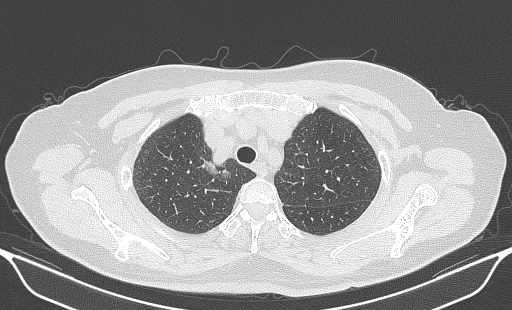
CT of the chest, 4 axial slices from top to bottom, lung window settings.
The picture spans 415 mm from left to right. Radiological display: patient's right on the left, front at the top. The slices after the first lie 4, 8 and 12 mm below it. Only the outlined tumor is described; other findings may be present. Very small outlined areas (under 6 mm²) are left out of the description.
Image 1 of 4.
A nodule is seen in the upper right lung; it measures about 27 x 14 mm here.
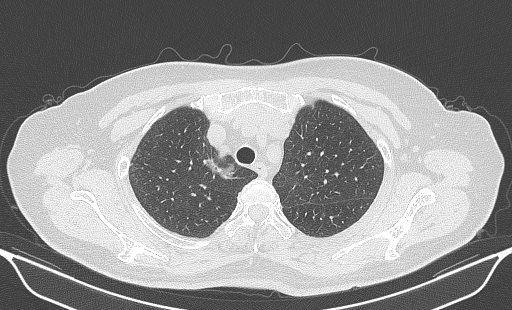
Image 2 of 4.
Nodule within the upper right lung, about 2.7 x 1.6 cm in this plane.
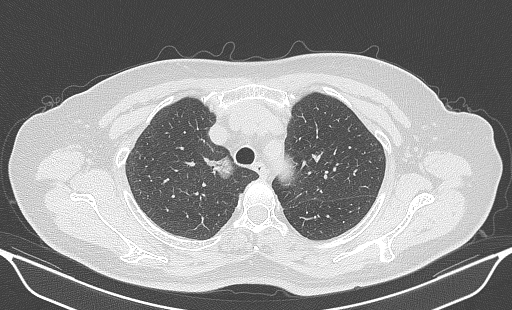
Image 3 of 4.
A nodule is seen in the upper right lung; it measures about 26 x 19 mm here.
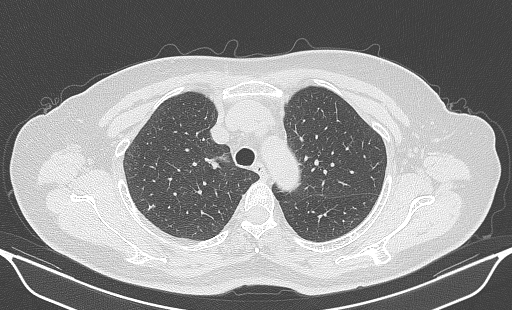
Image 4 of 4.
A nodule is seen within the upper right lung; it measures about 20 by 17 mm here.
Conclusion: The nodule measures 26 x 19 mm at its widest and spans 21 mm craniocaudally. Concerning for primary lung cancer.